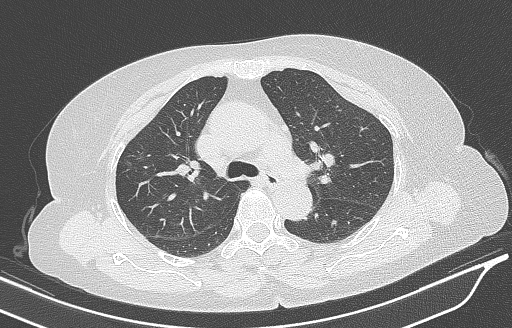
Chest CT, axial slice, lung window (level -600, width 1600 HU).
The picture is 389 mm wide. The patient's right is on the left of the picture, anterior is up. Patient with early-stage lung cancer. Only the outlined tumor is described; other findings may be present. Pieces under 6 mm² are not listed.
Findings: This slice shows a nodule within the mid right lung, with aerated lung around it, about 18 x 12 mm.
Impression: This is the known early-stage lung cancer.